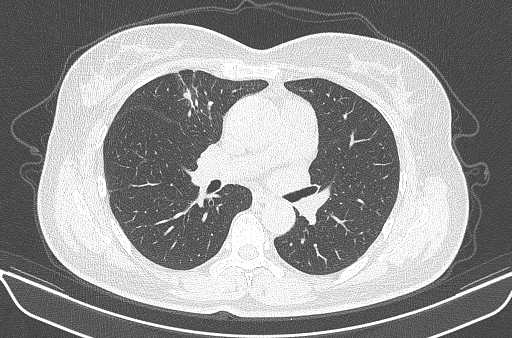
Thoracic CT, series of 6 axial images, cranial to caudal, lung window settings.
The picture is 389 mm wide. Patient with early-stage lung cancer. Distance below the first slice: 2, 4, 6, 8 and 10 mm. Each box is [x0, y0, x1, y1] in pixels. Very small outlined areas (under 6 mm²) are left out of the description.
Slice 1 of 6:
This slice shows a nodule in the mid right lung, surrounded by aerated lung, toward the front, about 19 by 15 mm.
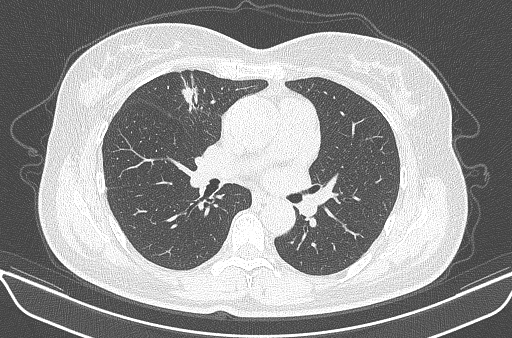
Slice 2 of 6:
At this level it is about 20 by 16 mm.
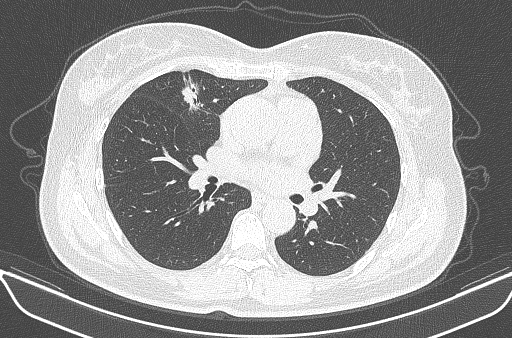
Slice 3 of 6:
It measures about 21 by 18 mm on this slice.
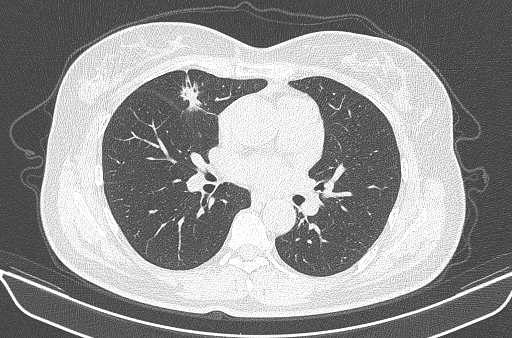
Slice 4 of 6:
The solid nodule measures about 22 by 18 mm here.
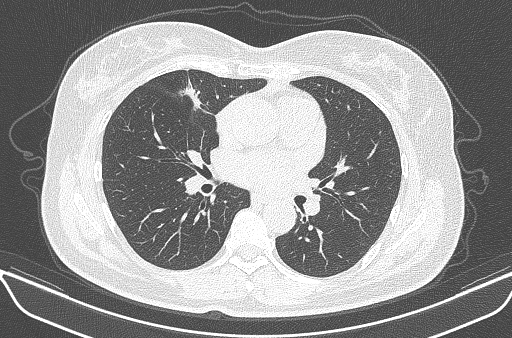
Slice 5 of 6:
It measures about 20 by 16 mm on this slice.
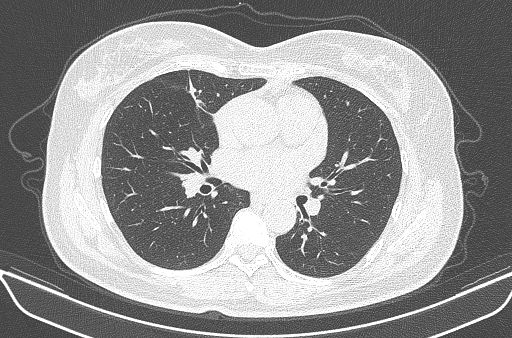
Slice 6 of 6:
It measures about 11 x 7 mm on this slice. The tumor is larger on the slices above. Its bounding box is [187, 88, 198, 99].
IMPRESSION: Solid nodule measuring 22 x 18 mm on its widest slice and 14 mm from top to bottom, volume about 2.2 mL. This is the known early-stage lung cancer.